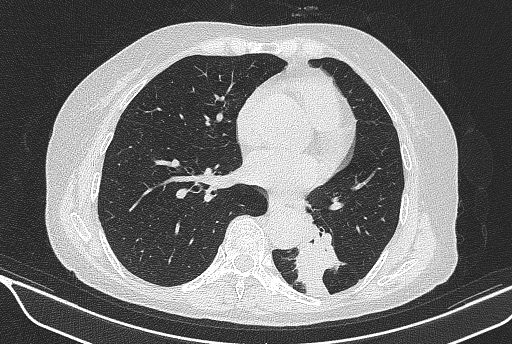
CT of the chest, axial image, lung window (level -500, width 1400 HU).
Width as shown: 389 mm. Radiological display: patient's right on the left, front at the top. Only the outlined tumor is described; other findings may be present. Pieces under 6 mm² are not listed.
{"findings": "A solid mass is seen within the left lung, toward the back; it measures about 5.4 x 3.4 cm here.", "impression": "Primary lung cancer should be considered."}